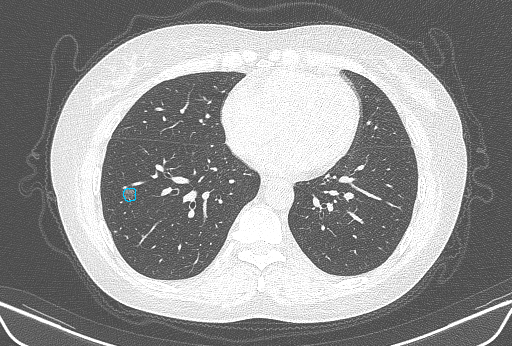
CT of the lungs, axial image through the lower lungs, lung window settings.
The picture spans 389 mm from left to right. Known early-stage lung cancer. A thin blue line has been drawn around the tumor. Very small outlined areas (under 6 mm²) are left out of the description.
There is a nodule within the lower right lung, with aerated lung around it, measuring about 10 x 10 mm on this slice. This is the known early-stage lung cancer.